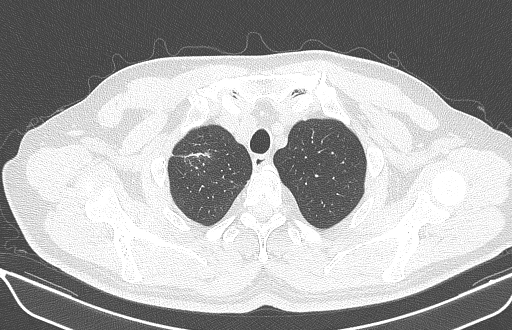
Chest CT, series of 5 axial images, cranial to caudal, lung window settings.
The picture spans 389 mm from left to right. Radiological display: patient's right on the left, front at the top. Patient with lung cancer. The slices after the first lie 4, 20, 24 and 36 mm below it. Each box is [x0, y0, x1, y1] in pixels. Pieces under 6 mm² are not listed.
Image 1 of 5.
There is a lesion within the upper right lung, with aerated lung around it, measuring about 16 by 13 mm on this slice. This slice lies near the upper end of the tumor. It lies within [189, 150, 209, 164].
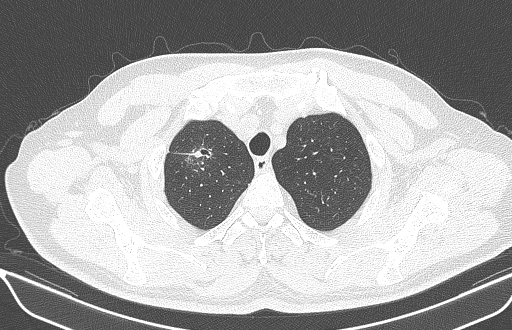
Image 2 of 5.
It measures about 1.9 x 1.6 cm on this slice. This slice lies near the upper end of the tumor. Its bounding box is [188, 146, 211, 166].
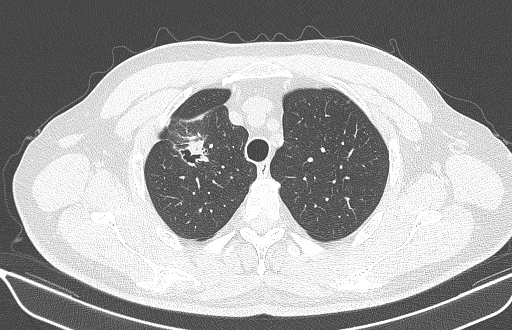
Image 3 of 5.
At this level it is about 33 x 27 mm. Location on the image: [176, 126, 208, 167].
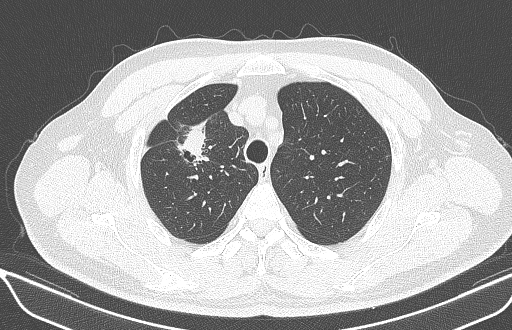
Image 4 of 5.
It measures about 35 by 26 mm on this slice. Location on the image: [174, 123, 206, 165].
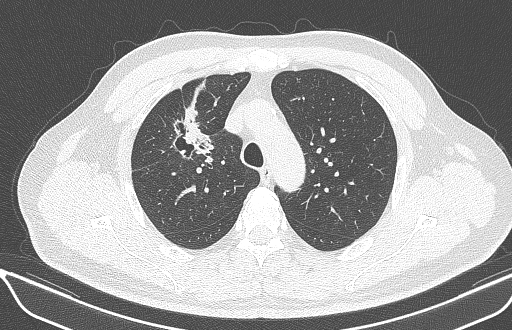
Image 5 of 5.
It measures about 40 x 32 mm on this slice. Position: [175, 109, 213, 159].
Conclusion: Mass measuring 4.0 x 3.2 cm on its widest slice and 54 mm from top to bottom, volume about 22 mL. In keeping with the known lung cancer.